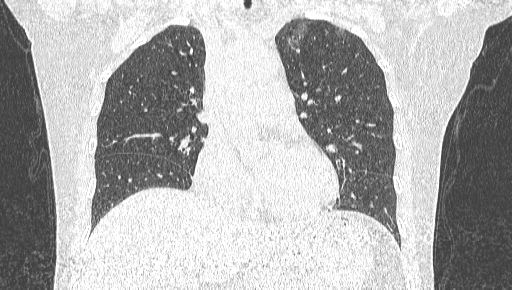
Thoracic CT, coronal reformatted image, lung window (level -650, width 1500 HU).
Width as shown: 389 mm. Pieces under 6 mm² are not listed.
- Findings: There is a nodule in the upper left lung, surrounded by aerated lung, measuring about 22 x 12 mm on this plane.
- Impression: Concerning for primary lung cancer.